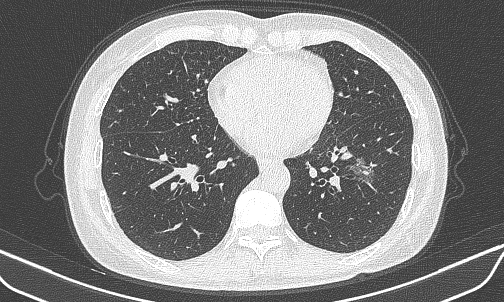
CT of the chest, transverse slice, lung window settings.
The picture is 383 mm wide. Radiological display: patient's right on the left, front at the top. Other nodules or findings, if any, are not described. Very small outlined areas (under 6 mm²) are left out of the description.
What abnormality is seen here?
A nodule is seen in the lower left lung, surrounded by aerated lung; it measures about 2.4 x 1.8 cm here. Primary lung cancer should be considered.